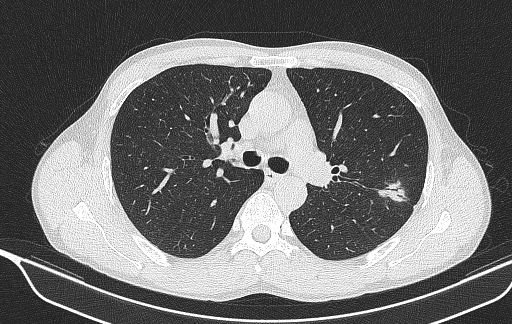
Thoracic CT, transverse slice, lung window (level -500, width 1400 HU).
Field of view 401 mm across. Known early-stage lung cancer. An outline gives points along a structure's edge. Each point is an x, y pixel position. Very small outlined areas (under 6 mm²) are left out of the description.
- Findings: A nodule is seen in the mid left lung, surrounded by aerated lung; it measures about 22 by 20 mm here.
- Position: Its outline runs through (399, 180) (403, 180) (405, 182) (404, 186) (406, 187) (405, 190) (407, 194) (406, 199) (401, 202) (394, 200) (388, 200) (381, 194) (381, 191) (383, 189) (382, 186) (385, 183) (396, 182).
- Impression: In keeping with the known early-stage lung cancer.